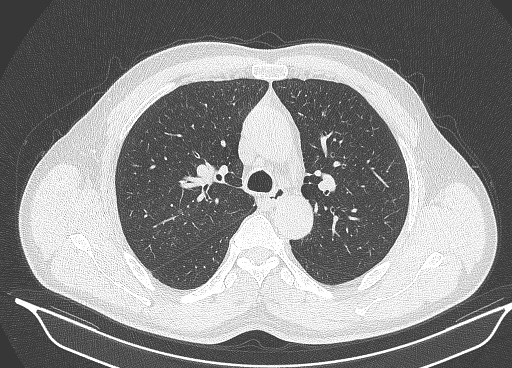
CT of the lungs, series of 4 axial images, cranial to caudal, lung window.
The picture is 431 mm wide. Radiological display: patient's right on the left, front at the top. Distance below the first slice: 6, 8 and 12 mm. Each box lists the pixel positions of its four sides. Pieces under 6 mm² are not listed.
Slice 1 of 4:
There is a nodule in the right lung, surrounded by aerated lung, measuring about 11 x 9 mm on this slice. The tumor is larger on the slices below. Location on the image: left=174, top=209, right=186, bottom=219.
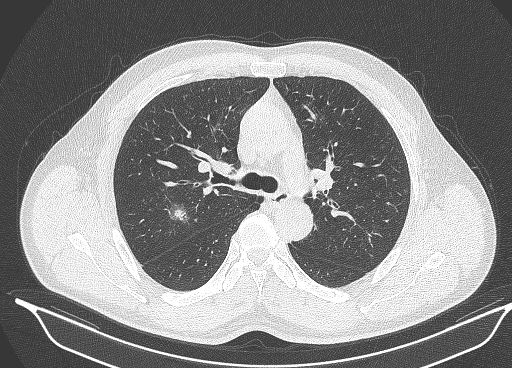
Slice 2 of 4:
There is a nodule in the mid right lung, surrounded by aerated lung, measuring about 2.1 x 1.9 cm on this slice.
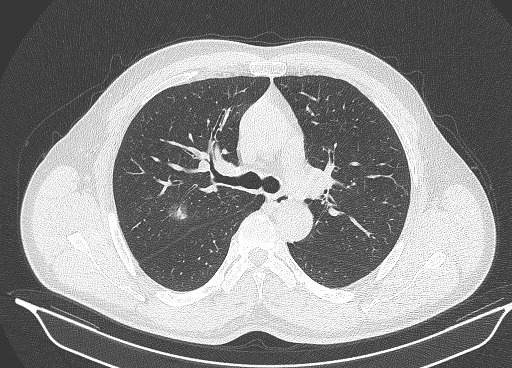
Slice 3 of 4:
It measures about 20 by 18 mm on this slice.
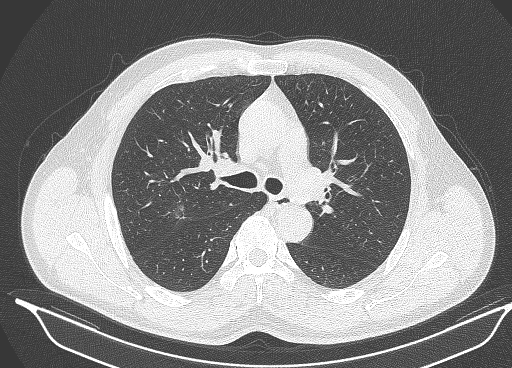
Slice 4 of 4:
The nodule measures about 14 by 13 mm here. Position: left=170, top=205, right=185, bottom=220.
Impression: Nodule measuring 21 by 19 mm on its widest slice and 17 mm from top to bottom, volume about 2.6 mL. Concerning for primary lung cancer.